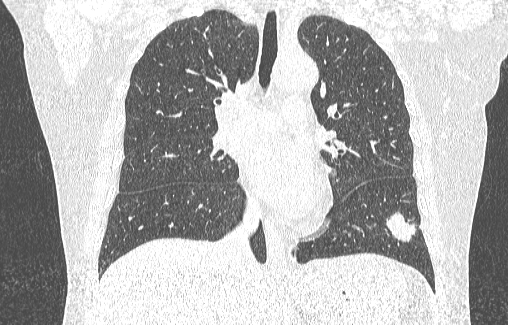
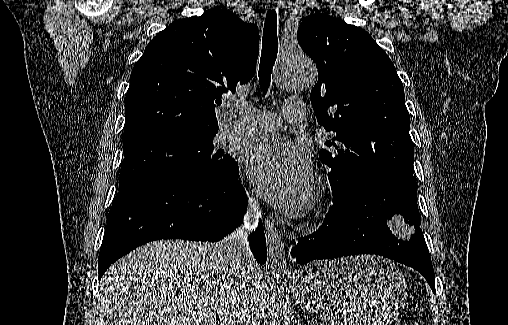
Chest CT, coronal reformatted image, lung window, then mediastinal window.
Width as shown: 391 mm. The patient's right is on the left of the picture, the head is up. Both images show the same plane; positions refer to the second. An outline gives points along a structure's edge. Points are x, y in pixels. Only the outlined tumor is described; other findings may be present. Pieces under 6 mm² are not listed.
On this image: A solid nodule is seen in the lower left lung, surrounded by aerated lung; it measures about 25 by 20 mm here. It has a median density of about 20 HU. Outline: (395, 213) (402, 214) (406, 218) (407, 224) (413, 225) (415, 229) (415, 233) (411, 235) (411, 238) (409, 241) (396, 241) (395, 237) (391, 237) (391, 231) (387, 228) (387, 220) (389, 217).
Summary: Primary lung cancer should be considered.